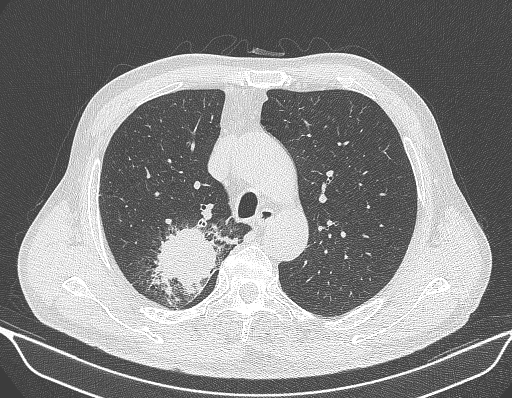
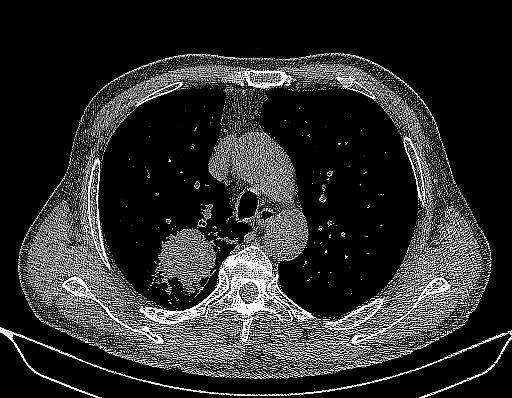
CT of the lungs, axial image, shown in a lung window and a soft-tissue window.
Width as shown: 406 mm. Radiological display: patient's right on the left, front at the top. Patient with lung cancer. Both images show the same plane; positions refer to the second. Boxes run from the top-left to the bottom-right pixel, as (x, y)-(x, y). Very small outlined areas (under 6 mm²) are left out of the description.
Solid mass within the upper right lung, posteriorly, about 64 by 49 mm in this plane. It has a median density of about 20 HU. It lies within (150, 225)-(221, 294). In keeping with the known lung cancer.